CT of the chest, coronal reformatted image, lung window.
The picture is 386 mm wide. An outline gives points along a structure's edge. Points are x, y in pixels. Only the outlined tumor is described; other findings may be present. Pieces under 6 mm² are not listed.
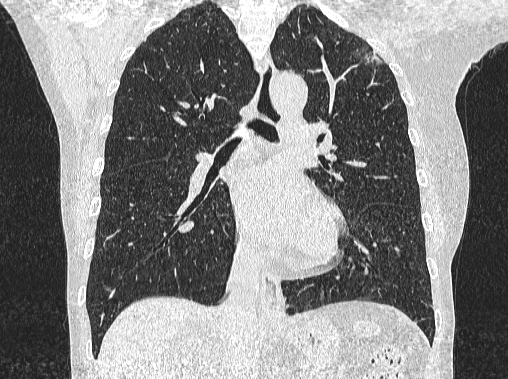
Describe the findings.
Nodule within the upper left lung, about 23 x 16 mm in this plane. Primary lung cancer should be considered.
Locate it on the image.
Its edge follows (358, 39) (360, 41) (361, 46) (364, 46) (367, 51) (370, 51) (374, 57) (377, 57) (377, 62) (372, 62) (371, 65) (360, 66) (357, 63) (356, 59) (351, 57) (352, 50) (357, 45).